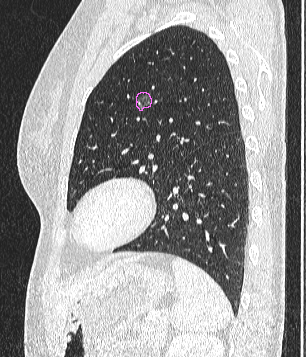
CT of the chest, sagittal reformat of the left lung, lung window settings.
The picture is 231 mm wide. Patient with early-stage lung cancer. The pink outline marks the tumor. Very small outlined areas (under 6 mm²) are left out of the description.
This plane shows a nodule within the left lung, with aerated lung around it, about 13 x 11 mm. This is the known early-stage lung cancer.